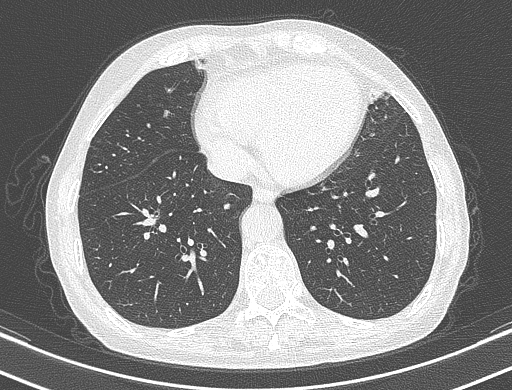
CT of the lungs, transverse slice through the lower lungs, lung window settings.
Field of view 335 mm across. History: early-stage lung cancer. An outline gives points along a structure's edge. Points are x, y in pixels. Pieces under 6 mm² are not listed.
Nodule within the lower right lung, with aerated lung around it, about 13 by 12 mm in this plane. This slice lies near the upper end of the tumor. Outline: 142,209 145,209 148,214 154,213 155,215 156,211 159,211 159,218 157,218 154,223 146,224 143,221 143,218 146,218 147,216 143,215.